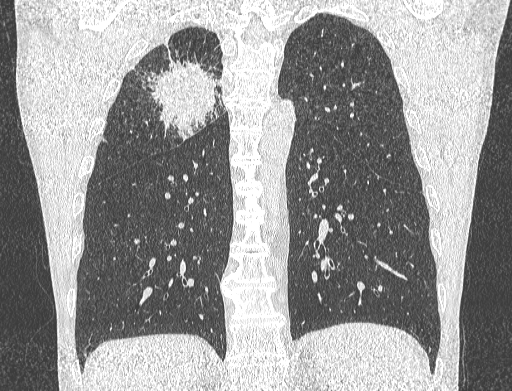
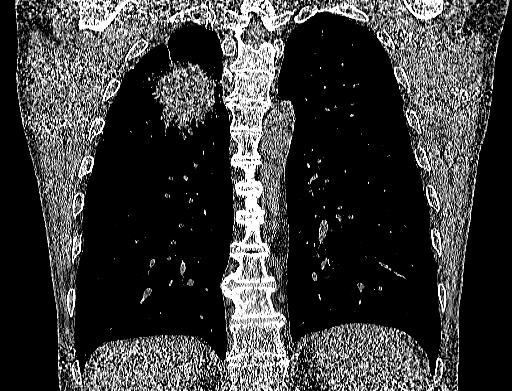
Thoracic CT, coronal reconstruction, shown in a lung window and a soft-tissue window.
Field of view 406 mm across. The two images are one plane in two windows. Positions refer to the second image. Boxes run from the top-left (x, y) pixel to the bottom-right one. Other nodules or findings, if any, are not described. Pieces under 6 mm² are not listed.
There is a solid mass within the upper right lung, with aerated lung around it, measuring about 61 x 56 mm on this plane. It has a median density of about 15 HU. Position: (149, 63) to (219, 138). Primary lung cancer should be considered.